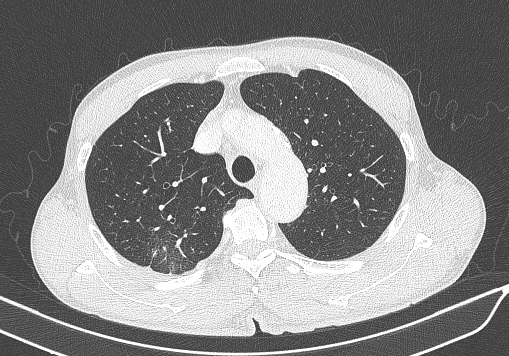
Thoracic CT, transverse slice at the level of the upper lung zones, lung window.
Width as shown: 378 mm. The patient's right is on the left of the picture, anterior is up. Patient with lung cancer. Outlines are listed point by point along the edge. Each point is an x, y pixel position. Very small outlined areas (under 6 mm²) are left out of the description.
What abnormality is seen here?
There is a lesion in the upper right lung, surrounded by aerated lung, posteriorly, measuring about 12 by 9 mm on this slice. This slice lies near the upper end of the tumor.
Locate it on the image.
Its outline runs through 159,254 164,255 168,258 169,261 166,265 164,266 159,265 155,262 154,259.